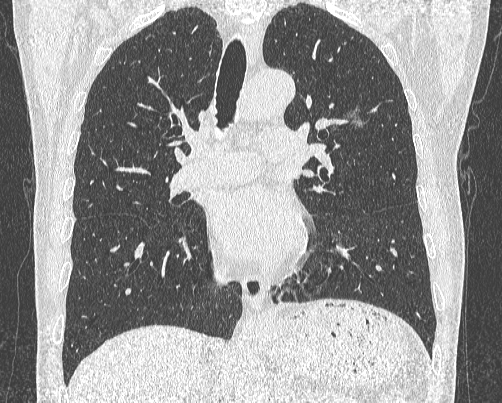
CT of the chest, coronal reformatted image, lung window (level -600, width 1600 HU).
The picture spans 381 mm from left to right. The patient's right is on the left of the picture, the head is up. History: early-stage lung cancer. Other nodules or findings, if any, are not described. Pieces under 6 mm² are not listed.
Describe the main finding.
A nodule is seen in the left lung, surrounded by aerated lung; it measures about 1.9 x 1.3 cm here. In keeping with the known early-stage lung cancer.